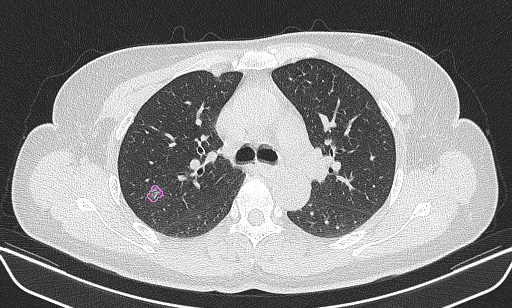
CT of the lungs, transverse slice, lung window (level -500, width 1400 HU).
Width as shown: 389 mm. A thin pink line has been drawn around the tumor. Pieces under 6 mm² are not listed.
Description: Nodule in the right lung, surrounded by aerated lung, toward the back, about 1.2 x 1.0 cm in this plane.
IMPRESSION: Primary lung cancer should be considered.